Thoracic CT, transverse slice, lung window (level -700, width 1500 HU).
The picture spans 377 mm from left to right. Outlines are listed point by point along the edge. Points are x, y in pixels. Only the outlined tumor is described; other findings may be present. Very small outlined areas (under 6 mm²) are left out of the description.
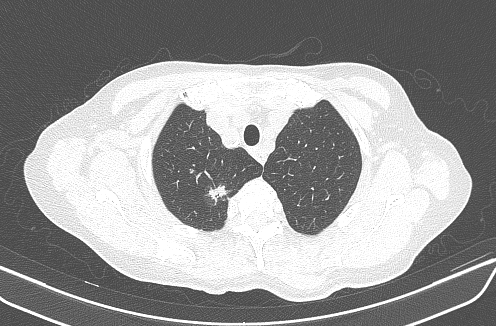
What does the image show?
A nodule is seen within the upper right lung; it measures about 2.1 x 1.6 cm here. Suspicious for primary lung cancer.
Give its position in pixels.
Outline: (217, 184) (224, 185) (225, 187) (229, 188) (230, 191) (227, 194) (228, 196) (226, 200) (214, 206) (209, 201) (206, 200) (204, 196) (207, 188) (212, 187).